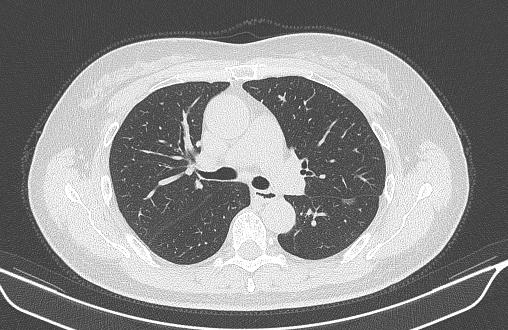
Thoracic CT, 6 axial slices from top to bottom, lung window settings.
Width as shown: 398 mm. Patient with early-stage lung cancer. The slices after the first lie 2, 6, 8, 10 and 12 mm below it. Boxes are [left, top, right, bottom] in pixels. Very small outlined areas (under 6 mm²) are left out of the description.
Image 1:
Nodule in the mid left lung, surrounded by aerated lung, about 13 x 9 mm in this plane. Its bounding box is [341, 198, 356, 208].
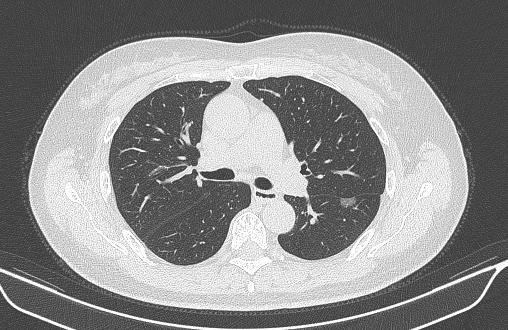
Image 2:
The nodule measures about 15 x 12 mm here. Location on the image: [340, 196, 357, 209].
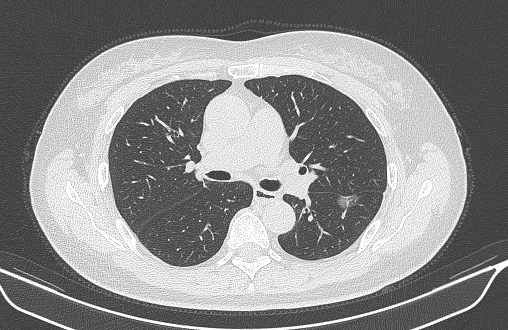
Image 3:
At this level it is about 16 by 13 mm. Position: [338, 193, 357, 208].
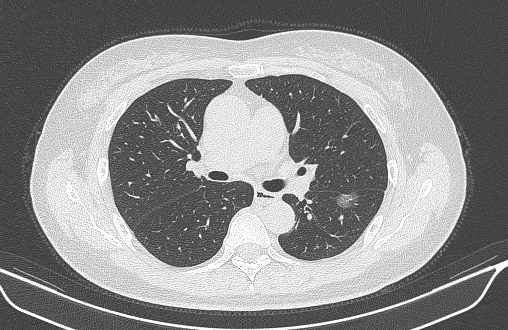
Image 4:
The nodule measures about 1.9 x 1.4 cm here. Location on the image: [337, 192, 359, 209].
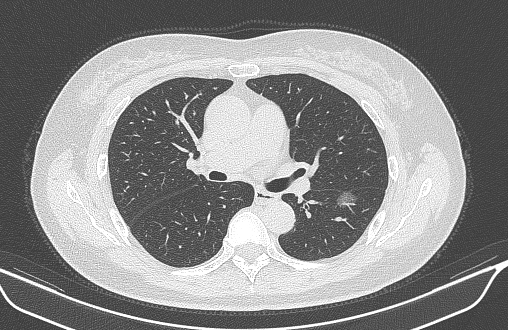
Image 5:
At this level it is about 17 x 14 mm. It lies within [338, 192, 358, 208].
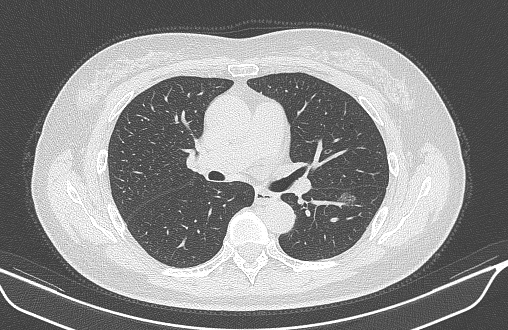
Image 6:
At this level it is about 15 by 12 mm. Location on the image: [338, 193, 355, 206].
Summary: The nodule measures 19 x 14 mm at its widest and spans 19 mm craniocaudally. This is the known early-stage lung cancer.